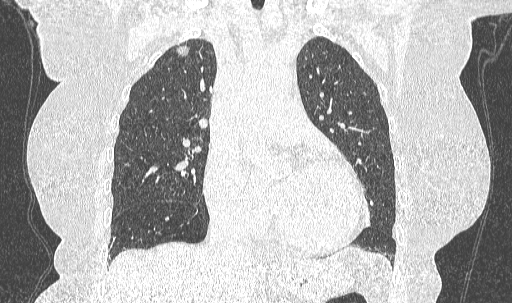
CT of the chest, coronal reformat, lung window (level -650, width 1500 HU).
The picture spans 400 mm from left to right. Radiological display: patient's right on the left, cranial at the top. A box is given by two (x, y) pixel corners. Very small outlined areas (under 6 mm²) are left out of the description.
Findings: This plane shows a nodule in the upper right lung, about 13 by 12 mm. It lies within (176, 42)-(189, 57).
IMPRESSION: Primary lung cancer should be considered.